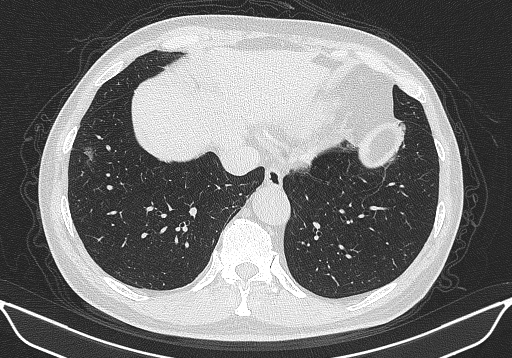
Thoracic CT, transverse slice through the lower lungs, lung window.
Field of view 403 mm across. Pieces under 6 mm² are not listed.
{"findings": "There is a nodule within the lower right lung, with aerated lung around it, measuring about 18 x 12 mm on this slice.", "impression": "Primary lung cancer should be considered."}